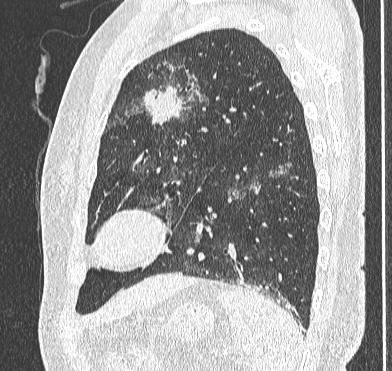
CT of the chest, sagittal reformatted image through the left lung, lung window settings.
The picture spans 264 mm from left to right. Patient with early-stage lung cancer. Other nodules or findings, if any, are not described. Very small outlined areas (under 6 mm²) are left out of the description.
- Findings: This plane shows a solid lesion in the left lung, surrounded by aerated lung, about 30 x 26 mm.
- Impression: In keeping with the known early-stage lung cancer.